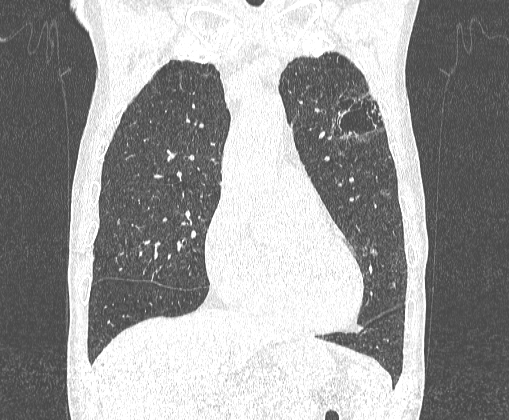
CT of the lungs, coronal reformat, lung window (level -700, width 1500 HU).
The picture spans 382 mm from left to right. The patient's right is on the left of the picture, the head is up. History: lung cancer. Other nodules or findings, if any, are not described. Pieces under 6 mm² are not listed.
{"findings": "This plane shows a mass in the left lung, about 4.8 x 4.4 cm.", "impression": "This is the known lung cancer."}